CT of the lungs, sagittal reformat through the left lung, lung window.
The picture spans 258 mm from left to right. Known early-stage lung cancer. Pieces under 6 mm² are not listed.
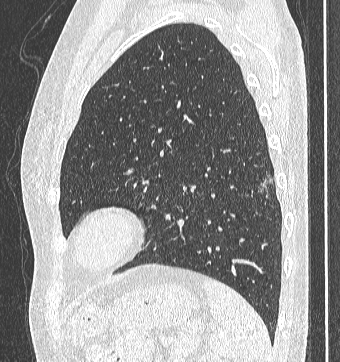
A pure ground-glass nodule is seen in the mid left lung, posteriorly; it measures about 18 x 13 mm here. This is the known early-stage lung cancer.